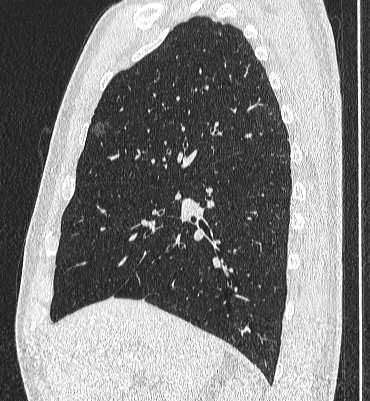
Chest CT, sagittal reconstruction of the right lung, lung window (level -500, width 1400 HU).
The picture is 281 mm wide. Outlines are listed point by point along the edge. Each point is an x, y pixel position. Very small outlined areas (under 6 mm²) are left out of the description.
There is a ground-glass nodule in the right lung, surrounded by aerated lung, anteriorly, measuring about 15 x 13 mm on this plane. Its edge follows (99, 121) (102, 122) (105, 121) (106, 124) (108, 125) (104, 136) (97, 136) (95, 133) (91, 132) (91, 129) (94, 127) (95, 122). Concerning for primary lung cancer.